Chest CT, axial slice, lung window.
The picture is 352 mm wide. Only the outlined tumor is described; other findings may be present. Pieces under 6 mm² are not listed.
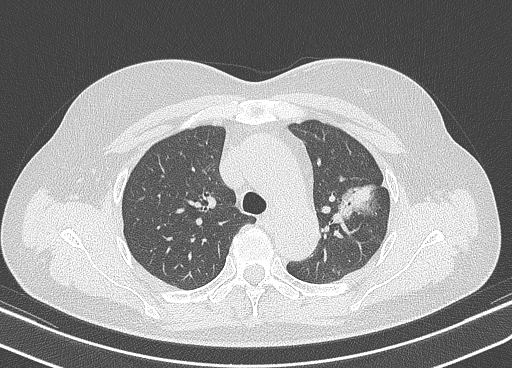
- Findings: Mass within the upper left lung, with aerated lung around it, about 39 by 29 mm in this plane.
- Impression: Primary lung cancer should be considered.